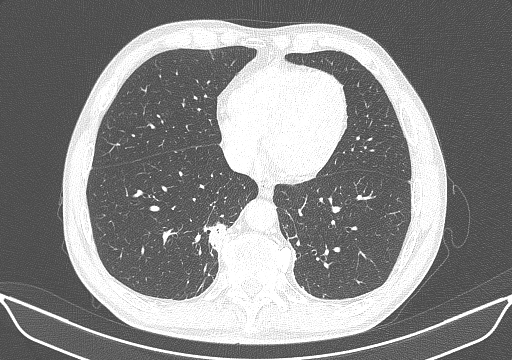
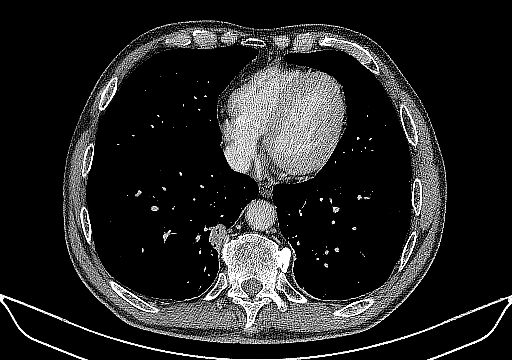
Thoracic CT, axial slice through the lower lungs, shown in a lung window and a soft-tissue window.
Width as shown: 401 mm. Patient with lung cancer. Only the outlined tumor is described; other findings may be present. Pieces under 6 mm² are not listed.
This slice shows a lesion within the lower right lung, toward the back, about 2.7 x 1.8 cm. This slice lies near the upper end of the tumor.